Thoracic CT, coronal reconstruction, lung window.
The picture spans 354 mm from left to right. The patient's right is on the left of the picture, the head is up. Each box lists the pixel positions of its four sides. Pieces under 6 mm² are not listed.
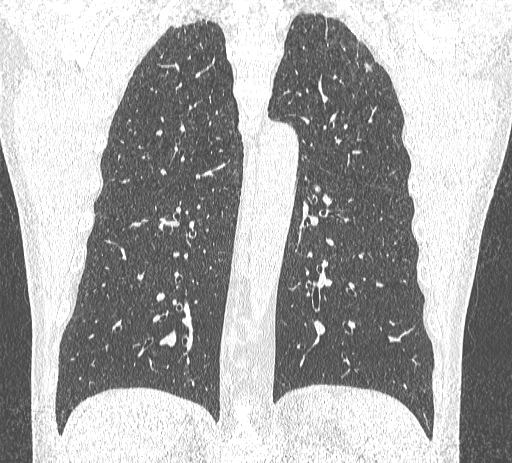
A nodule is seen within the upper left lung, with aerated lung around it; it measures about 12 by 9 mm here. This plane passes near the tumor's edge. Its bounding box is left=362, top=59, right=373, bottom=73.